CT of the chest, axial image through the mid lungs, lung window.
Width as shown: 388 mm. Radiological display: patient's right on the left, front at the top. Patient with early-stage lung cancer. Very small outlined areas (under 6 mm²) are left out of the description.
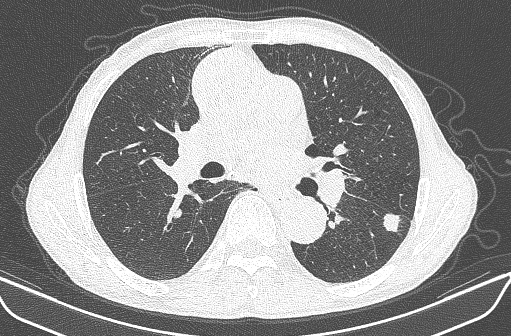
A solid nodule is seen in the mid left lung, surrounded by aerated lung, posteriorly; it measures about 17 by 14 mm here. This is the known early-stage lung cancer.